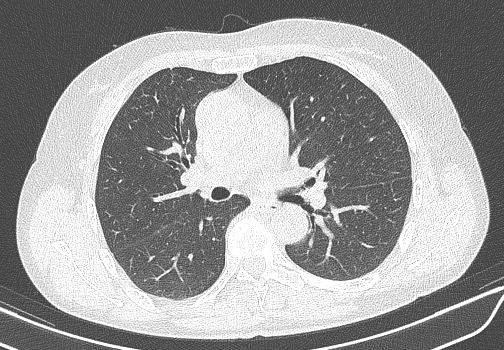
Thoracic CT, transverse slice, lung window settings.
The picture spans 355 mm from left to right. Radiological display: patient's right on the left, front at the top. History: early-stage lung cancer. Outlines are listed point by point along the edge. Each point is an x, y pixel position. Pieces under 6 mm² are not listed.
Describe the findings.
This slice shows a nodule in the mid right lung, surrounded by aerated lung, toward the front, about 17 by 10 mm. This is the known early-stage lung cancer.
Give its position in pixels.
Its edge follows 172,72 176,73 177,79 175,80 179,81 179,84 173,85 172,88 168,88 166,91 162,91 162,85 171,84 173,77.